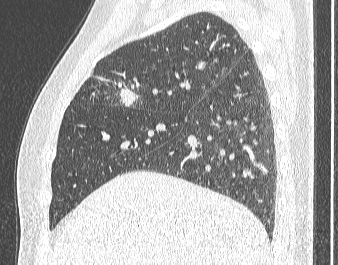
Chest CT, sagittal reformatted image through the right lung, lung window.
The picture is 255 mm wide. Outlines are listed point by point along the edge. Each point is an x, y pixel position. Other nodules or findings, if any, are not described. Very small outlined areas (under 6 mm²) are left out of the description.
{"findings": "This plane shows a lesion within the mid right lung, toward the front, about 10 x 7 mm. This plane passes near the tumor's edge.", "position": "Its edge follows 120,89 130,90 131,94 120,94."}